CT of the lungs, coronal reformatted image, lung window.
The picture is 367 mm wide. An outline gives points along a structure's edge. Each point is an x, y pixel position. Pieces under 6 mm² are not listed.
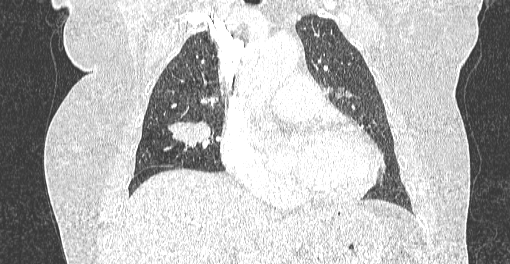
FINDINGS: A solid mass is seen within the mid right lung, with aerated lung around it; it measures about 35 x 25 mm here. Its edge follows 202,117 207,118 207,124 210,131 209,137 212,141 210,145 207,146 183,145 181,140 179,141 173,140 170,134 168,133 167,128 170,126 170,122 172,121 180,120 181,118 196,118 199,121 200,118.
Conclusion: Concerning for primary lung cancer.